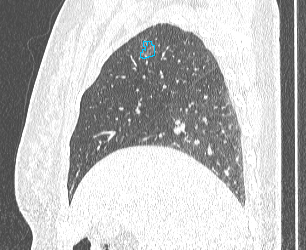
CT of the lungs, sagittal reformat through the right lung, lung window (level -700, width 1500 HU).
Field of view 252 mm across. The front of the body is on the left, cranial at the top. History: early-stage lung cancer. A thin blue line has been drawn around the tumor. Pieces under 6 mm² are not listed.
FINDINGS: There is a nodule in the upper right lung, surrounded by aerated lung, measuring about 14 by 12 mm on this plane. This plane passes near the tumor's edge.